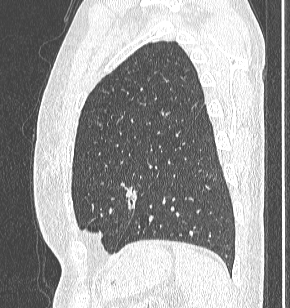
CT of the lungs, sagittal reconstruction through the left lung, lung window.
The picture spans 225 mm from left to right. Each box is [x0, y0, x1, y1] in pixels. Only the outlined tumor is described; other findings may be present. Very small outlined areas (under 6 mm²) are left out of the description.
{"findings": "Nodule within the lower left lung, about 12 by 5 mm in this plane. This plane passes near the tumor's edge.", "position": "Its bounding box is [129, 196, 134, 211]."}